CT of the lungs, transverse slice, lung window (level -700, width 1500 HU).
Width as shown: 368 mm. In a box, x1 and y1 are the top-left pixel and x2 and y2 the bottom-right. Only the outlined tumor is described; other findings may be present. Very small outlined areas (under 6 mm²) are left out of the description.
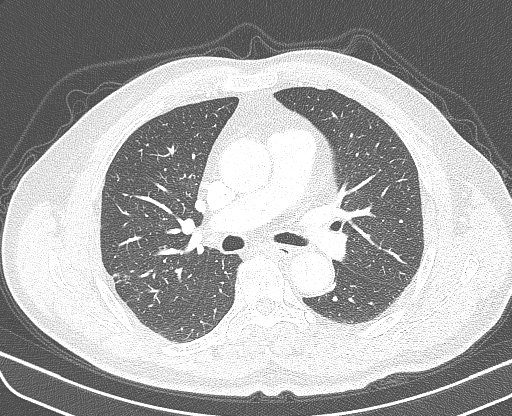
On this image: Two separate areas of tumor are outlined on this slice. The tumor lies within the mid right lung, with aerated lung around it, posteriorly. Part 1 measures about 9 by 8 mm. Part 2 measures about 7 x 6 mm. The tumor is larger on the slices below. Part 1. Its bounding box is x1=123 y1=272 x2=131 y2=283. Part 2. Location on the image: x1=115 y1=274 x2=121 y2=282.